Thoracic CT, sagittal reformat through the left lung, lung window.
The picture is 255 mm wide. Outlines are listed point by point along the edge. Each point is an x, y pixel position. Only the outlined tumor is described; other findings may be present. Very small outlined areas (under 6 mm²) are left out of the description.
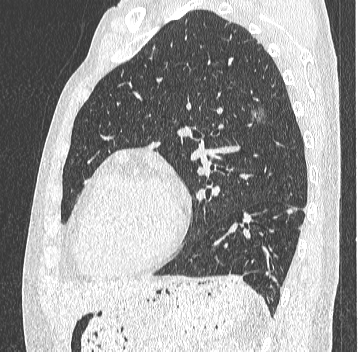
Findings: Nodule within the left lung, with aerated lung around it, toward the back, about 1.8 x 1.4 cm in this plane. Its edge follows 260,104 263,104 267,110 266,127 263,127 261,124 255,124 252,117 248,114 248,110 250,108 258,107.
Summary: Suspicious for primary lung cancer.